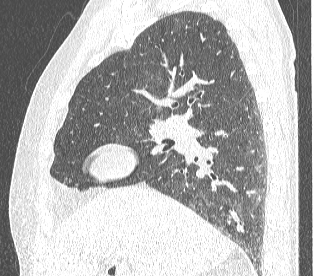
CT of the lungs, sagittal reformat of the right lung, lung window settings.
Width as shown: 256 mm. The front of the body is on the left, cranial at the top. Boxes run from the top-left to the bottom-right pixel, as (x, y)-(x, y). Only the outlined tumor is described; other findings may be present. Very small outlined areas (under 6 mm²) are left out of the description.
A ground-glass nodule is seen within the upper right lung, with aerated lung around it; it measures about 12 x 11 mm here. Location on the image: (173, 17)-(186, 30). Concerning for primary lung cancer.